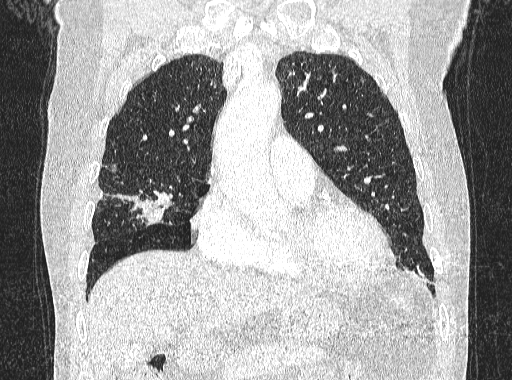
CT of the chest, coronal reformat, lung window.
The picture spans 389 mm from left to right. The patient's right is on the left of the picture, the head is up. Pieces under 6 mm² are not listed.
Findings: A lesion is seen in the right lung, surrounded by aerated lung; it measures about 2.9 x 2.1 cm here.
Summary: Primary lung cancer should be considered.